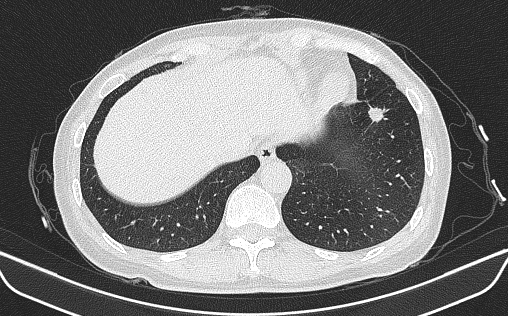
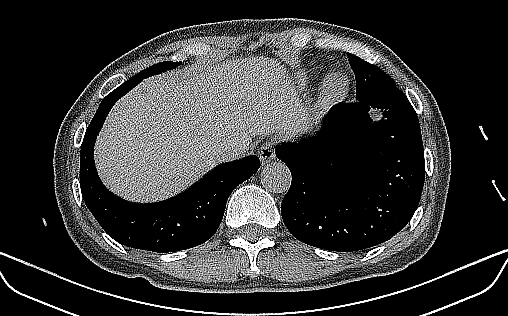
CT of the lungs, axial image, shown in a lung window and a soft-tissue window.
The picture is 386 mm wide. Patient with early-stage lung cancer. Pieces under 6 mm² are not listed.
Findings: This slice shows a solid nodule within the lower left lung, with aerated lung around it, toward the front, about 16 x 13 mm.
Conclusion: This is the known early-stage lung cancer.